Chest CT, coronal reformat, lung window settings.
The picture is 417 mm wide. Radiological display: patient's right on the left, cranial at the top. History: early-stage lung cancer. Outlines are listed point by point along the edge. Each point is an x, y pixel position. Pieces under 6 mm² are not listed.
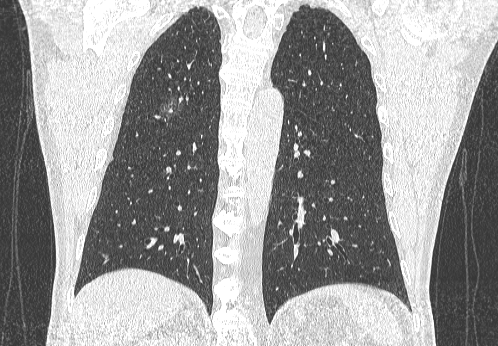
{"findings": "There is a ground-glass nodule within the right lung, with aerated lung around it, measuring about 24 by 18 mm on this plane.", "position": "170,98 180,99 182,109 171,120 165,122 162,120 162,117 159,113 160,111 159,106 162,104 163,101 168,100.", "impression": "This is the known early-stage lung cancer."}